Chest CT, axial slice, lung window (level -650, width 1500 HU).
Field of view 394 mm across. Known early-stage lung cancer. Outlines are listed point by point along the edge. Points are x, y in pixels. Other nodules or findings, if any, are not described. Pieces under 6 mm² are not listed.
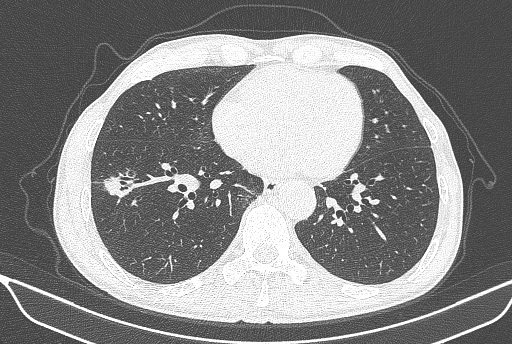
{"findings": "This slice shows a mass within the lower right lung, with aerated lung around it, about 3.6 x 2.0 cm.", "position": "Its outline runs through 129,171 132,171 135,173 136,181 146,181 148,185 146,187 140,187 139,189 132,188 127,194 121,197 113,196 110,194 107,189 105,190 103,188 104,186 103,182 109,176 112,176 113,178 116,174 122,175.", "impression": "In keeping with the known early-stage lung cancer."}